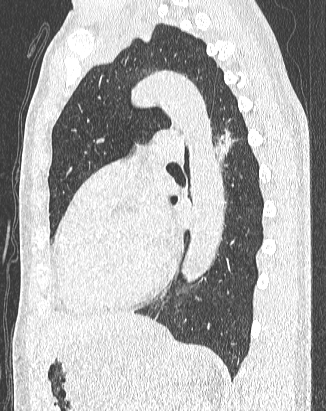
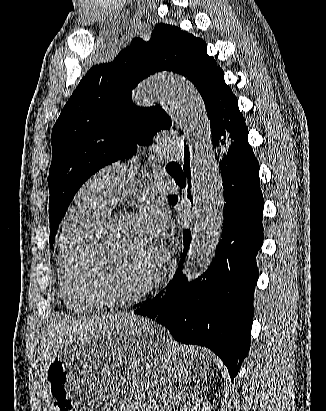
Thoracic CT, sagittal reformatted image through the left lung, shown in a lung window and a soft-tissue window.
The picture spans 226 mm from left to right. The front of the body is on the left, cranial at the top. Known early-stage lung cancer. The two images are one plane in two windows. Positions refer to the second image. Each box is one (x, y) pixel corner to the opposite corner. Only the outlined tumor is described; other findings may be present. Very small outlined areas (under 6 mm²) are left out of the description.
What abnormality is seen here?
A nodule is seen in the mid left lung, toward the back; it measures about 2.3 x 1.2 cm here. This is the known early-stage lung cancer.
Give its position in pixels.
It lies within (216, 130) to (233, 161).